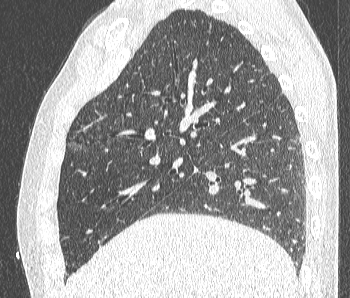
CT of the lungs, sagittal reformat through the right lung, lung window (level -650, width 1500 HU).
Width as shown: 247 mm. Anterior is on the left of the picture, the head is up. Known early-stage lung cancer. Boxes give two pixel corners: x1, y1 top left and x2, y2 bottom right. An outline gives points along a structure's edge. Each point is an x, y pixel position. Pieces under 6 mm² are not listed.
Two separate areas of tumor are outlined on this plane. The tumor lies in the mid right lung, surrounded by aerated lung, toward the front. Part 1 measures about 11 x 8 mm. Part 2 measures about 6 by 5 mm. Part 1. Its outline runs through 70,139 76,139 76,144 80,146 79,151 76,151 74,148 70,148 69,146. Part 2. It lies within x1=80 y1=135 x2=85 y2=142. This is the known early-stage lung cancer.